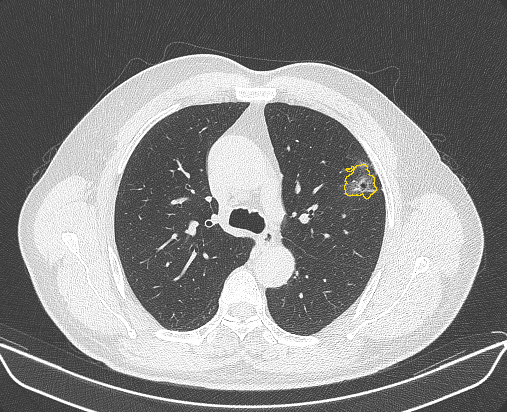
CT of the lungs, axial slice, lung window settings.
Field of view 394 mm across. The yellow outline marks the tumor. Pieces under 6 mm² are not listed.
Findings: Lesion in the left lung, surrounded by aerated lung, about 2.6 x 2.4 cm in this plane.
Summary: Primary lung cancer should be considered.